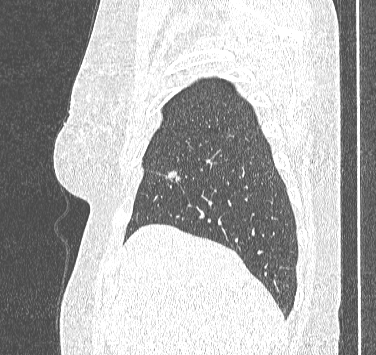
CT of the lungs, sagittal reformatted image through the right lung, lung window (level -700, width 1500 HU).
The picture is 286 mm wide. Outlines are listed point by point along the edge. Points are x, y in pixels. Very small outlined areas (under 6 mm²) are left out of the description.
- Findings: There is a nodule in the right lung, surrounded by aerated lung, measuring about 1.7 x 1.2 cm on this plane.
- Position: (169, 171) (171, 174) (177, 174) (178, 172) (181, 175) (181, 182) (177, 182) (173, 186) (169, 181) (168, 182) (165, 181) (162, 178) (162, 172).
- Impression: Concerning for primary lung cancer.